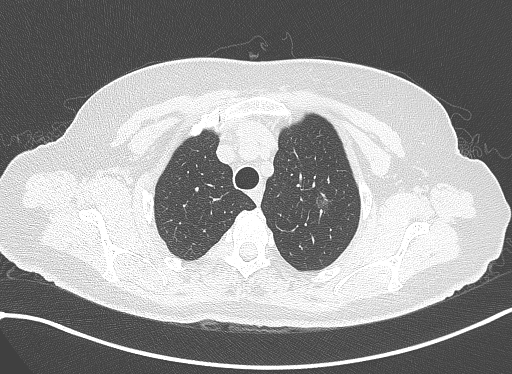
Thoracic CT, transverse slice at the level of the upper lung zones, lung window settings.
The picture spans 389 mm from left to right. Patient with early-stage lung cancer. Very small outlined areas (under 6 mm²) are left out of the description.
This slice shows a pure ground-glass nodule within the upper left lung, with aerated lung around it, about 16 x 11 mm. This is the known early-stage lung cancer.